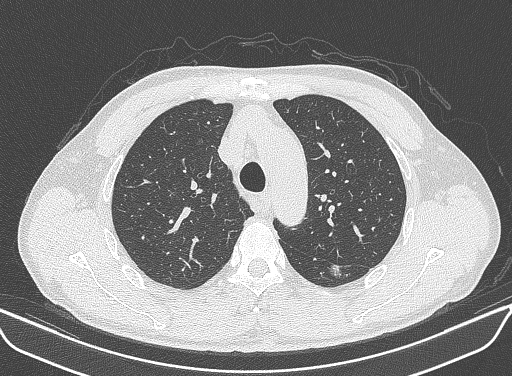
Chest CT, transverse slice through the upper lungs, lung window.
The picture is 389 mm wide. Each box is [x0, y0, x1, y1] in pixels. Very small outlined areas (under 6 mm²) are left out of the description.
- Findings: This slice shows a nodule in the upper left lung, surrounded by aerated lung, posteriorly, about 12 x 10 mm.
- Position: It lies within [329, 264, 343, 276].
- Impression: Suspicious for primary lung cancer.